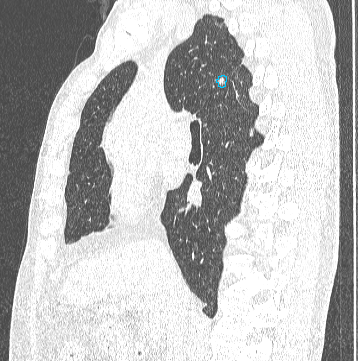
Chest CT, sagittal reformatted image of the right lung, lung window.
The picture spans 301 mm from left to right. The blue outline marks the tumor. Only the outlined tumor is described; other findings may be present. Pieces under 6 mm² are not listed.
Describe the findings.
A lesion is seen in the upper right lung; it measures about 9 by 7 mm here. This plane passes near the tumor's edge.